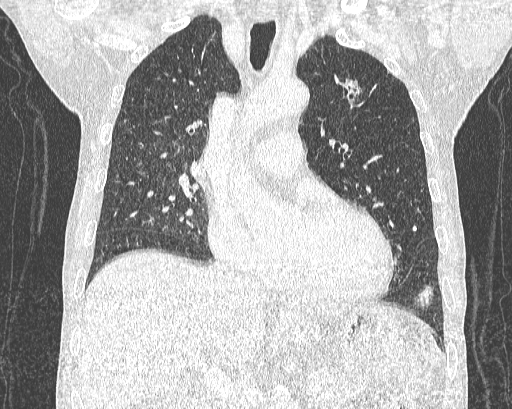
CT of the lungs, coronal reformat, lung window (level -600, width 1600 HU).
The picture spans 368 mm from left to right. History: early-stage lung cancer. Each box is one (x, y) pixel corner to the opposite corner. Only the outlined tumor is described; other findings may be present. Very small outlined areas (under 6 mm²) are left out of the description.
On this image: Nodule within the upper left lung, with aerated lung around it, about 21 x 14 mm in this plane. It lies within (342, 79) to (362, 106).
Impression: This is the known early-stage lung cancer.